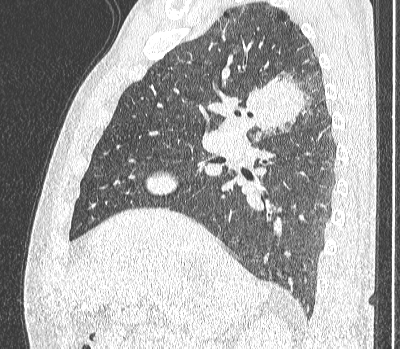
CT of the chest, sagittal reformat through the right lung, lung window (level -600, width 1500 HU).
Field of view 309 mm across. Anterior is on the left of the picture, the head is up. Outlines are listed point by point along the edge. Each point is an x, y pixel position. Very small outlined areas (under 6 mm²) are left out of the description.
FINDINGS: A solid mass is seen within the right lung, toward the back; it measures about 54 by 44 mm here. Its outline runs through 272,76 295,76 303,87 304,112 295,113 292,117 294,126 287,126 285,133 280,135 272,135 268,131 266,134 259,134 247,123 253,113 247,105 252,89 260,87 264,80.
IMPRESSION: Suspicious for primary lung cancer.